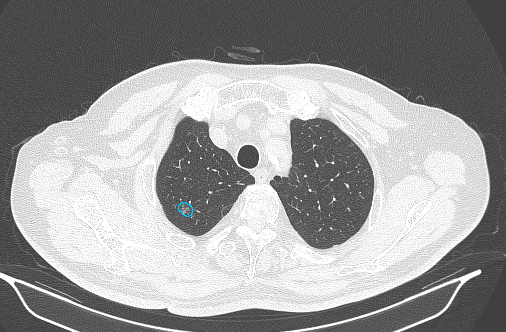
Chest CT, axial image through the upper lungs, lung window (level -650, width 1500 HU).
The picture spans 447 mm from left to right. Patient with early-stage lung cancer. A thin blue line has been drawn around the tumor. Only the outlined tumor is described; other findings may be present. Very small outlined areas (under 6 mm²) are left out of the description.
{"findings": "This slice shows a nodule in the upper right lung, surrounded by aerated lung, about 13 x 10 mm.", "impression": "In keeping with the known early-stage lung cancer."}